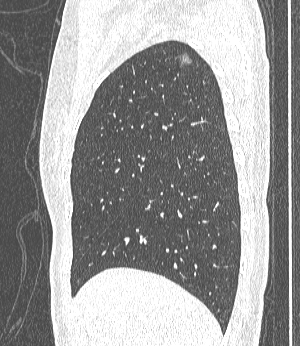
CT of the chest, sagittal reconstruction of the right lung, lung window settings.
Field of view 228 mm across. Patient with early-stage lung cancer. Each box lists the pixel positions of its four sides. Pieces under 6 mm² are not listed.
Nodule within the upper right lung, with aerated lung around it, about 1.3 x 1.2 cm in this plane. Its bounding box is left=179, top=53, right=191, bottom=66. In keeping with the known early-stage lung cancer.